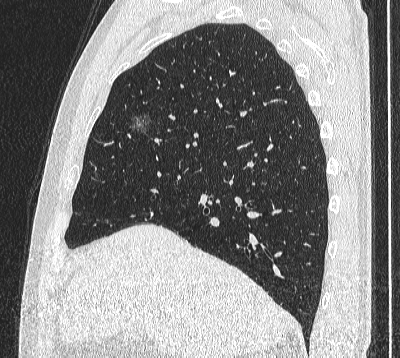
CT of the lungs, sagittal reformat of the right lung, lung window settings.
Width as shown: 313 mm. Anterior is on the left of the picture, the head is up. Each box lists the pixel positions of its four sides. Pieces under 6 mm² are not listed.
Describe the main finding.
A pure ground-glass nodule is seen within the mid right lung, with aerated lung around it, anteriorly; it measures about 2.1 x 1.7 cm here. Concerning for primary lung cancer.
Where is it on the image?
Position: left=128, top=114, right=150, bottom=133.